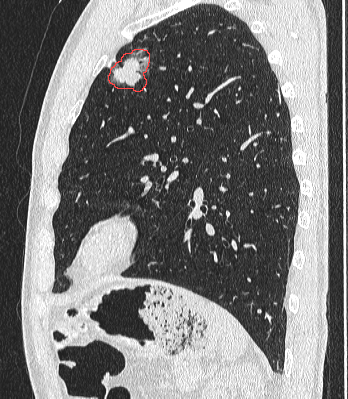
Chest CT, sagittal reformatted image of the left lung, lung window (level -500, width 1400 HU).
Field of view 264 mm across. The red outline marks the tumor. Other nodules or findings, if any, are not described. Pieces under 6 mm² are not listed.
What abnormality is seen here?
Nodule in the upper left lung, surrounded by aerated lung, anteriorly, about 36 by 29 mm in this plane. Primary lung cancer should be considered.